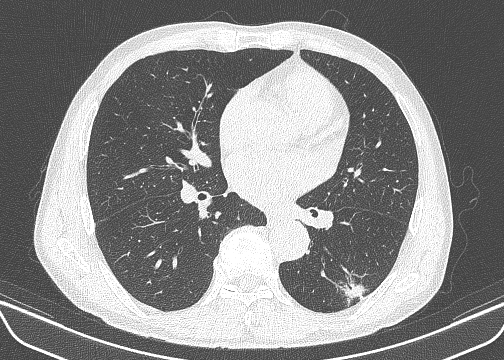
Chest CT, axial image, lung window settings.
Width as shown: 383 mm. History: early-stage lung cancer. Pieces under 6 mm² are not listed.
FINDINGS: There is a solid nodule within the mid left lung, posteriorly, measuring about 23 by 17 mm on this slice.
IMPRESSION: This is the known early-stage lung cancer.